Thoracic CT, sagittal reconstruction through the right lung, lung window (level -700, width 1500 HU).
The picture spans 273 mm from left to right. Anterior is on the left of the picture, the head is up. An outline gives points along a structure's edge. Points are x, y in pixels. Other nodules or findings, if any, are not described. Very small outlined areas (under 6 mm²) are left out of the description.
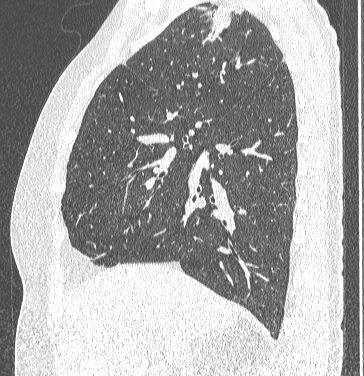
Mass in the upper right lung, about 36 x 25 mm in this plane. Its outline runs through 215,4 220,8 222,5 230,4 242,9 241,14 235,17 234,23 229,30 223,33 221,43 210,43 207,36 210,30 210,21 205,12. Primary lung cancer should be considered.